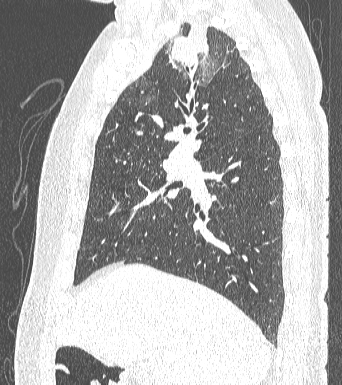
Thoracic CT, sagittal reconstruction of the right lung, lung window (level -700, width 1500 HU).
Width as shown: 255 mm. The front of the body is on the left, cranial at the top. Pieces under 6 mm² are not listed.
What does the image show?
A mass is seen within the upper right lung; it measures about 38 by 28 mm here. Primary lung cancer should be considered.